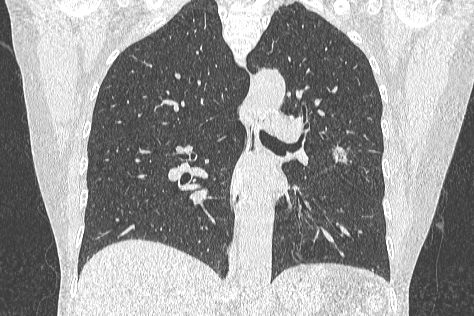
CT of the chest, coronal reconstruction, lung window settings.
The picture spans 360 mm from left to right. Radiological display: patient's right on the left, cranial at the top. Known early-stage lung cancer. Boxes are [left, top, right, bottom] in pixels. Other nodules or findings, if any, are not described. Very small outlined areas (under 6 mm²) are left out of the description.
Nodule within the mid left lung, with aerated lung around it, about 1.7 x 1.4 cm in this plane. Its bounding box is [331, 149, 349, 164]. In keeping with the known early-stage lung cancer.